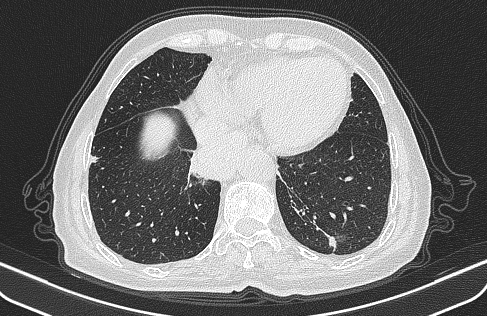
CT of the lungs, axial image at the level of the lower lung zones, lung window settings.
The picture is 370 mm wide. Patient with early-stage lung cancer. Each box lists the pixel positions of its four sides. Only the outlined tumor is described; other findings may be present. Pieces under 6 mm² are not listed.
{"findings": "There is a lesion within the lower left lung, with aerated lung around it, toward the back, measuring about 5 by 5 mm on this slice. This slice lies near the lower end of the tumor.", "position": "left=330, top=242, right=335, bottom=247."}